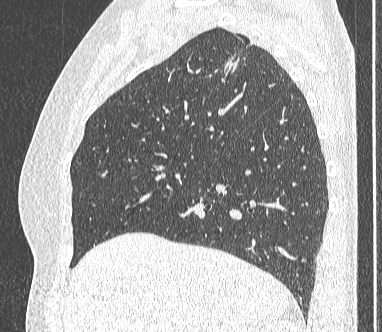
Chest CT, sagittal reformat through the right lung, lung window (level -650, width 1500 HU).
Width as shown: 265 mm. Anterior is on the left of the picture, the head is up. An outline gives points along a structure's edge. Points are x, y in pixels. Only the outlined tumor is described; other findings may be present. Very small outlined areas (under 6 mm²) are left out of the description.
On this image: Lesion in the upper right lung, surrounded by aerated lung, about 13 by 9 mm in this plane. Only the margin of the tumor lies in this plane. Outline: 230,62 237,62 239,65 235,77 232,78 228,77 228,65.